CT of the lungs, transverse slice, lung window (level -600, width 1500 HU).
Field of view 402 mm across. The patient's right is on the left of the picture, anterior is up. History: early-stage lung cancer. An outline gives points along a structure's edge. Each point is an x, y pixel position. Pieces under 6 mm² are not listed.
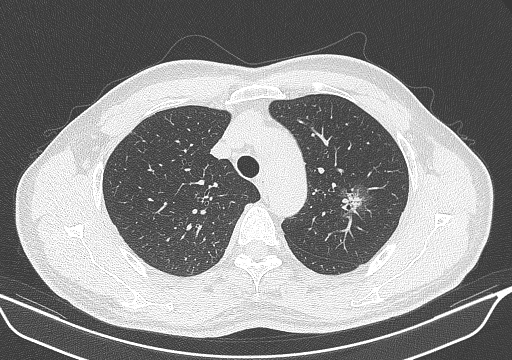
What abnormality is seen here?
Mass within the upper left lung, with aerated lung around it, about 32 by 24 mm in this plane. In keeping with the known early-stage lung cancer.
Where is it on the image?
Its edge follows 358,185 361,185 366,189 368,188 372,191 373,194 370,197 372,202 364,210 355,212 353,217 351,218 349,217 347,218 343,214 340,215 340,211 342,209 340,203 342,190 346,188 351,189 352,187.